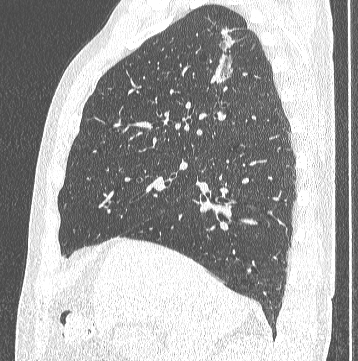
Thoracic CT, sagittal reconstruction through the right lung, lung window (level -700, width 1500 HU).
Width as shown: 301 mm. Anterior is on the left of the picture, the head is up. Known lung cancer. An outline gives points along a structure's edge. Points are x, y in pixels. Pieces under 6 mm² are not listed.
On this image: A mass is seen within the upper right lung, with aerated lung around it; it measures about 49 by 19 mm here. Outline: (223, 30) (232, 31) (234, 42) (232, 48) (227, 50) (227, 55) (232, 58) (231, 63) (234, 70) (222, 81) (222, 85) (219, 86) (215, 81) (211, 82) (211, 75) (218, 67) (218, 58) (221, 51) (217, 50) (217, 48) (220, 47).
Impression: This is the known lung cancer.